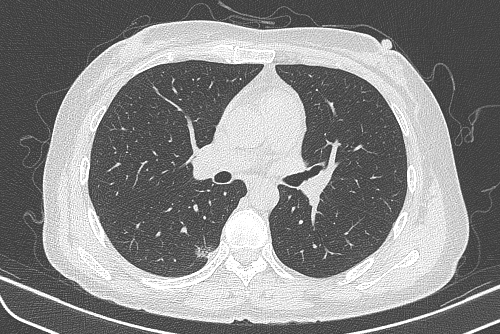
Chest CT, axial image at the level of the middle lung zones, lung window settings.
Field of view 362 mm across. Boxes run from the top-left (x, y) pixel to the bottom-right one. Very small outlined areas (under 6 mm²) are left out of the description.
On this image: A nodule is seen within the mid right lung, posteriorly; it measures about 1.4 x 1.2 cm here. It lies within (195, 245) to (213, 259).
Impression: Primary lung cancer should be considered.